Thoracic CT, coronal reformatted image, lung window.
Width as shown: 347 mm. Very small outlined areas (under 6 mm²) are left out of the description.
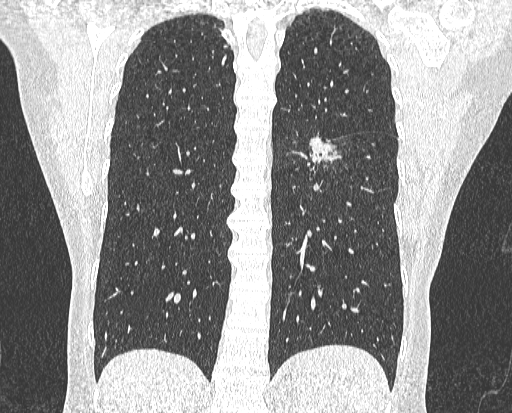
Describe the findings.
This plane shows a nodule within the mid left lung, with aerated lung around it, about 1.9 x 1.8 cm. This plane passes near the tumor's edge.